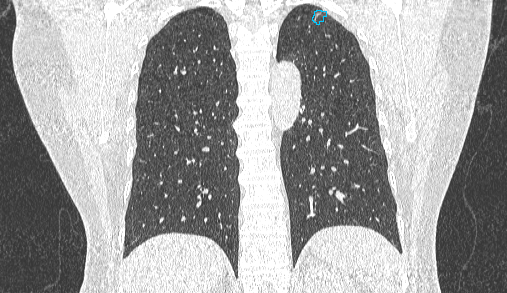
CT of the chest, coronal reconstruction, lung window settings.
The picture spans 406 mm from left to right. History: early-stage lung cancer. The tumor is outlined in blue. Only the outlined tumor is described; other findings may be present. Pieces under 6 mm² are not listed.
- Findings: There is a nodule in the upper left lung, measuring about 12 by 10 mm on this plane. This plane passes near the tumor's edge.